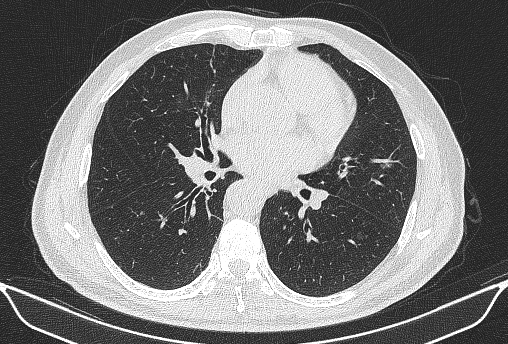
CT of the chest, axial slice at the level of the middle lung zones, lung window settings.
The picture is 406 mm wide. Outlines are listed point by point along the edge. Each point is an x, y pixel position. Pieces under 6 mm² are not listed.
Nodule in the mid left lung, surrounded by aerated lung, about 13 by 8 mm in this plane. Its edge follows 389,157 391,160 394,160 393,165 392,160 390,166 384,169 381,168 380,166 381,163 384,160 388,160. Suspicious for primary lung cancer.